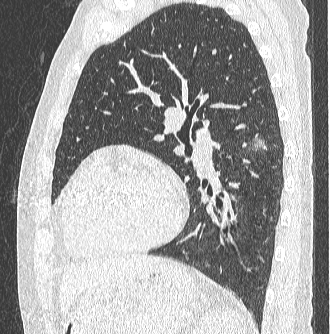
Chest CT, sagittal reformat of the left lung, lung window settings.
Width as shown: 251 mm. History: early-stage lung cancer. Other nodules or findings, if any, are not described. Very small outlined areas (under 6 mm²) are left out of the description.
There is a nodule within the mid left lung, with aerated lung around it, toward the back, measuring about 17 by 14 mm on this plane. This is the known early-stage lung cancer.